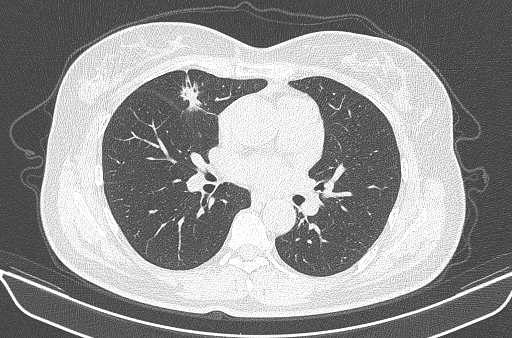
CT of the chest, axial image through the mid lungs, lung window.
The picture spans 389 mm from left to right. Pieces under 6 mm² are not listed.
{"findings": "A solid nodule is seen in the mid right lung, surrounded by aerated lung, anteriorly; it measures about 2.2 x 1.8 cm here.", "impression": "Suspicious for primary lung cancer."}